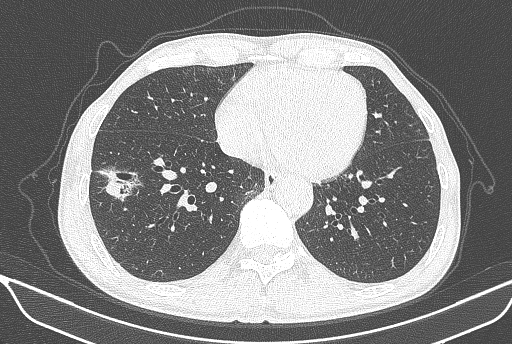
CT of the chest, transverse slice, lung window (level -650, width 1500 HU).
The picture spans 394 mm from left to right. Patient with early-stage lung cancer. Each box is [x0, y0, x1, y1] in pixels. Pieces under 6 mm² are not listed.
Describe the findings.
This slice shows a lesion within the lower right lung, with aerated lung around it, about 30 by 25 mm. This is the known early-stage lung cancer.
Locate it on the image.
Location on the image: [106, 171, 141, 199].